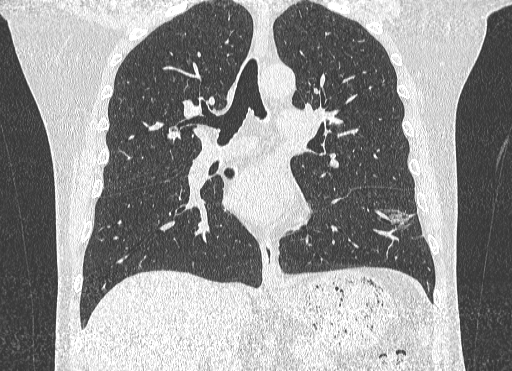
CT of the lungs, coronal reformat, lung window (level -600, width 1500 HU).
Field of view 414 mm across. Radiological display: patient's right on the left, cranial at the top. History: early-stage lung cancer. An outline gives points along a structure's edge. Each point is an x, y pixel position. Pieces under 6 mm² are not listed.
FINDINGS: Nodule within the lower left lung, with aerated lung around it, about 21 x 14 mm in this plane. Its outline runs through 389,215 407,216 408,219 411,219 412,223 413,220 413,223 408,225 405,230 399,230 396,227 392,228 390,225.
Impression: In keeping with the known early-stage lung cancer.